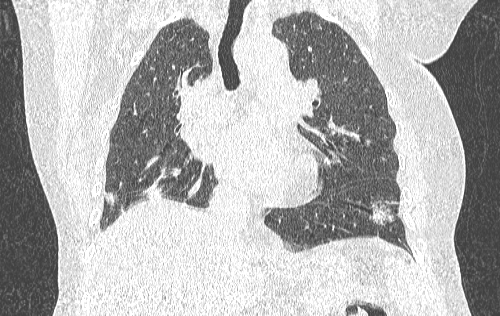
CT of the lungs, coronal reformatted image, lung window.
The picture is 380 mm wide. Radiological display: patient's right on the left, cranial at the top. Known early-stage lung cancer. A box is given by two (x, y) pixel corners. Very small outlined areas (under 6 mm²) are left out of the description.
{"findings": "Solid nodule within the lower left lung, with aerated lung around it, about 1.9 x 1.4 cm in this plane.", "position": "It lies within (373, 204)-(390, 224).", "impression": "In keeping with the known early-stage lung cancer."}